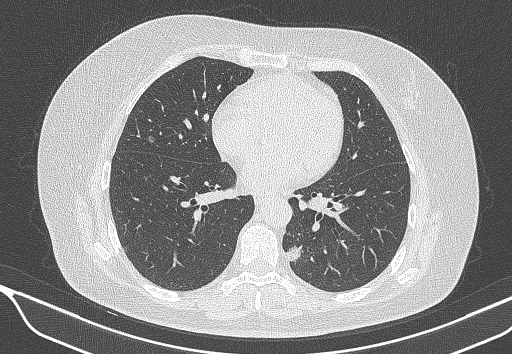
Chest CT, series of 6 axial images, cranial to caudal, lung window (level -600, width 1600 HU).
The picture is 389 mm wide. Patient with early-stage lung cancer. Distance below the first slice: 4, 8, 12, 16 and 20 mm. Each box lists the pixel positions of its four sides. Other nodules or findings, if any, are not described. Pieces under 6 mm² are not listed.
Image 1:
There is a nodule within the left lung, posteriorly, measuring about 1.4 x 1.2 cm on this slice. This slice lies near the upper end of the tumor. It lies within left=286, top=245, right=303, bottom=260.
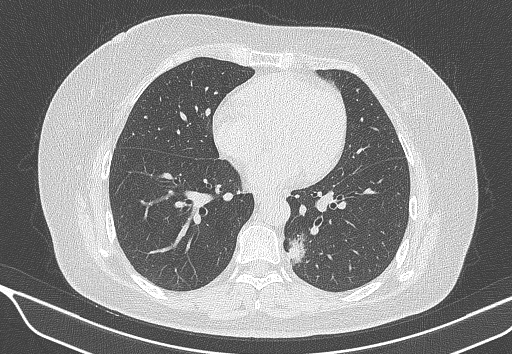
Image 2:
There is a nodule in the lower left lung, toward the back, measuring about 26 x 16 mm on this slice.
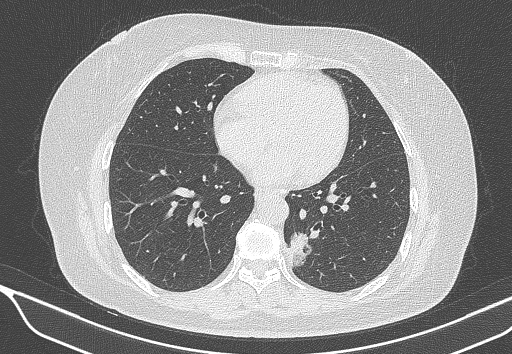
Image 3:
It measures about 29 x 21 mm on this slice.
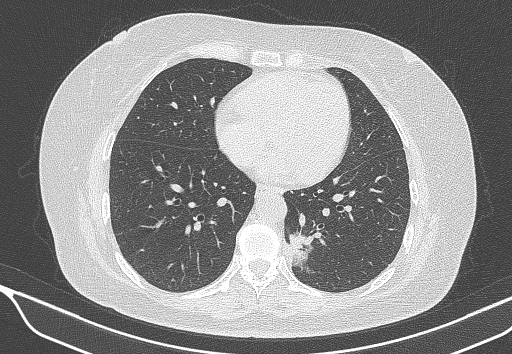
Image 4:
The nodule measures about 28 x 21 mm here.
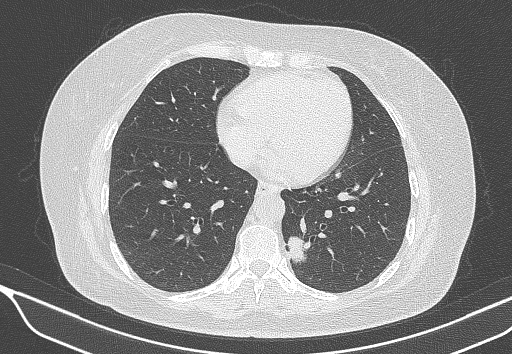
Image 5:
At this level it is about 26 by 18 mm.
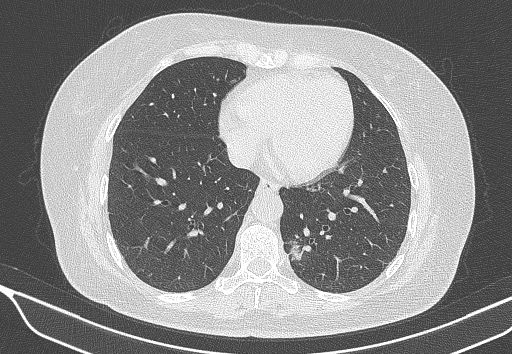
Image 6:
The nodule measures about 1.8 x 1.2 cm here.
Impression: The nodule measures 28 x 21 mm at its widest and spans 28 mm craniocaudally. This is the known early-stage lung cancer.